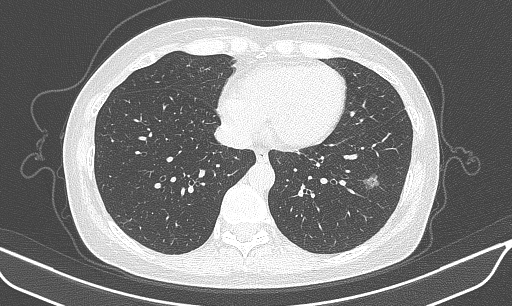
CT of the lungs, axial slice at the level of the lower lung zones, lung window.
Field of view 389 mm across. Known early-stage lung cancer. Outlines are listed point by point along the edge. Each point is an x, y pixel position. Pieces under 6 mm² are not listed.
Description: Nodule in the lower left lung, surrounded by aerated lung, about 1.3 x 1.2 cm in this plane. Its edge follows 372,174 378,177 379,184 375,187 368,189 366,188 363,182 366,178.
Summary: In keeping with the known early-stage lung cancer.